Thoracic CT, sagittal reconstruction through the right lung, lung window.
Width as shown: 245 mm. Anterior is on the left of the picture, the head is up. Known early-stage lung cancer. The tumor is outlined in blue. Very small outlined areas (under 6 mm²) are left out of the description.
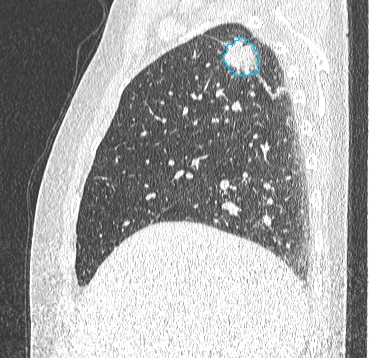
FINDINGS: Solid lesion in the upper right lung, surrounded by aerated lung, posteriorly, about 27 x 23 mm in this plane.
Conclusion: This is the known early-stage lung cancer.